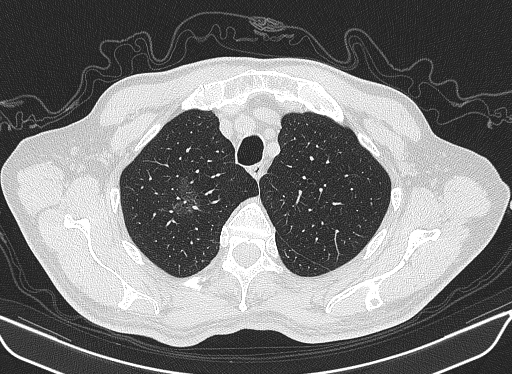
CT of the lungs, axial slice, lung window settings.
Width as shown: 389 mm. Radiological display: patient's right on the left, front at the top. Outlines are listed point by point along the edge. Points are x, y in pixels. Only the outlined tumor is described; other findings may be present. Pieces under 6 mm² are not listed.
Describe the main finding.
Lesion within the upper right lung, with aerated lung around it, about 3.0 x 2.0 cm in this plane. Suspicious for primary lung cancer.
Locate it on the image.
Its outline runs through 181,178 191,181 193,187 196,190 195,194 198,204 191,211 190,214 186,216 183,216 180,213 175,212 173,209 175,200 174,196 177,195 176,194 177,185 179,179.